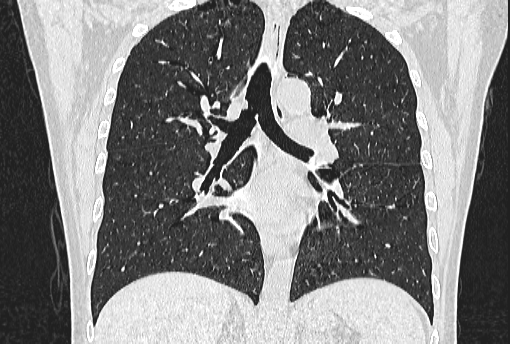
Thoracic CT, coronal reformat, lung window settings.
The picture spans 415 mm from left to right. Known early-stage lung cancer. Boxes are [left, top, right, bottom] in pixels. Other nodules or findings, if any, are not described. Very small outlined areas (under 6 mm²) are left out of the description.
Findings: Nodule within the upper right lung, with aerated lung around it, about 7 by 6 mm in this plane. This plane passes near the tumor's edge. Position: [225, 20, 230, 27].